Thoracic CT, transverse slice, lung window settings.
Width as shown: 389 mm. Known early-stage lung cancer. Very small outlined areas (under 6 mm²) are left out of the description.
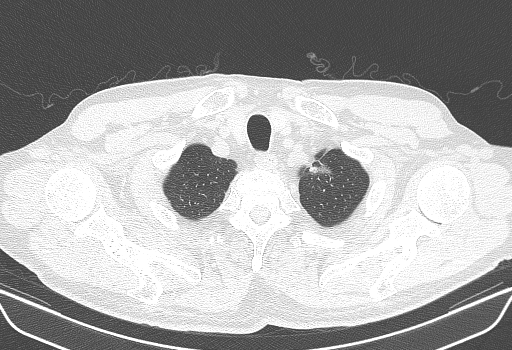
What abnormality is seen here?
There is a nodule within the upper left lung, with aerated lung around it, measuring about 20 x 14 mm on this slice. In keeping with the known early-stage lung cancer.